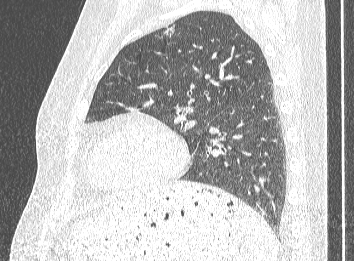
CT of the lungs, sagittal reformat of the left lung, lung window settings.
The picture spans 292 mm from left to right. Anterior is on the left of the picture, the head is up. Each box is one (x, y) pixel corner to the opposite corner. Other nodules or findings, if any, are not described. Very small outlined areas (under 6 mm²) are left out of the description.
A nodule is seen within the upper left lung, toward the front; it measures about 1.4 x 1.2 cm here. Its bounding box is (165, 24) to (178, 38). Suspicious for primary lung cancer.